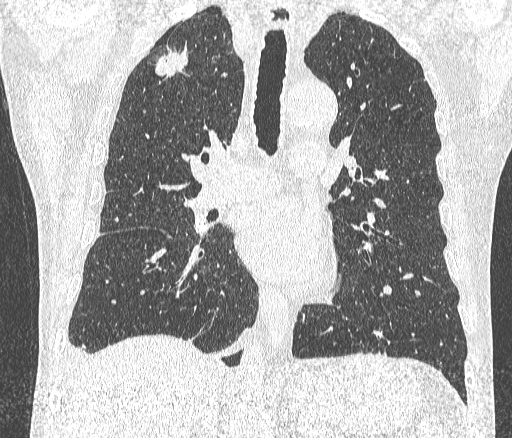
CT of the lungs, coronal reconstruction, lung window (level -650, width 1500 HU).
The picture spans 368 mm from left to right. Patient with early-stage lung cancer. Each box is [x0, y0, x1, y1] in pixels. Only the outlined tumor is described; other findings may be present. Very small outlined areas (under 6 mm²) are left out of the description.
On this image: A solid nodule is seen in the upper right lung, surrounded by aerated lung; it measures about 26 by 21 mm here. Position: [156, 50, 188, 77].
Impression: This is the known early-stage lung cancer.